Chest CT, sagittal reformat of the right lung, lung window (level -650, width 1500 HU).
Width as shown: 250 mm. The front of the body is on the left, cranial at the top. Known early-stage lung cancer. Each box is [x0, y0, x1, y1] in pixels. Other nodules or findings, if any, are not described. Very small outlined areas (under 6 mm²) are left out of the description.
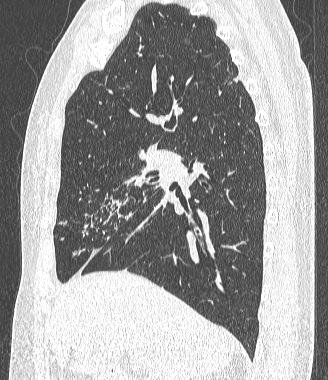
Description: Lesion in the upper right lung, surrounded by aerated lung, posteriorly, about 11 by 6 mm in this plane. Only the margin of the tumor lies in this plane. Position: [224, 79, 237, 85].